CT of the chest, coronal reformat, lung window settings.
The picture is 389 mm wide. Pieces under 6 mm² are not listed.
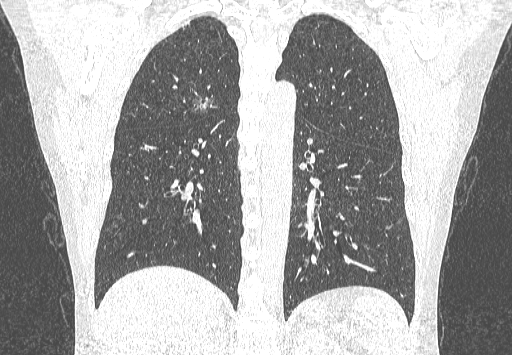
Description: There is a nodule in the right lung, surrounded by aerated lung, measuring about 2.1 x 1.7 cm on this plane.
Summary: Concerning for primary lung cancer.